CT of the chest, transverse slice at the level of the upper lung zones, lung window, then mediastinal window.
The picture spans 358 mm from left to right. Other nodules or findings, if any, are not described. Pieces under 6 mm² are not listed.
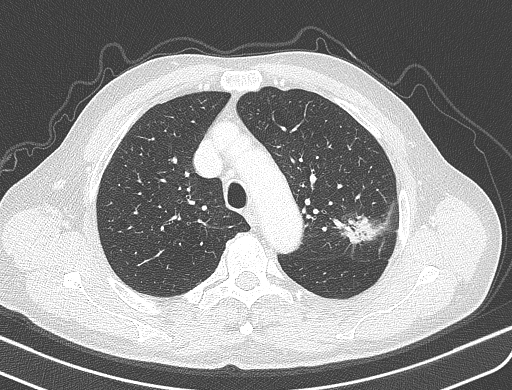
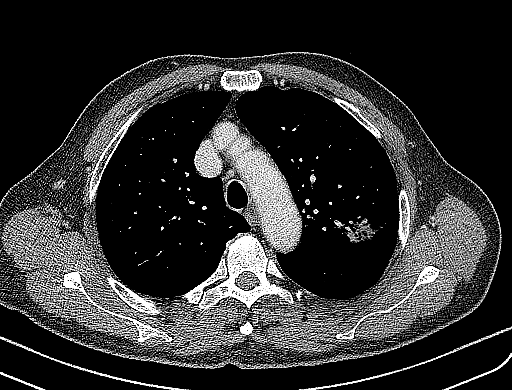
A solid mass is seen within the upper left lung, with aerated lung around it; it measures about 34 by 23 mm here. Concerning for primary lung cancer.